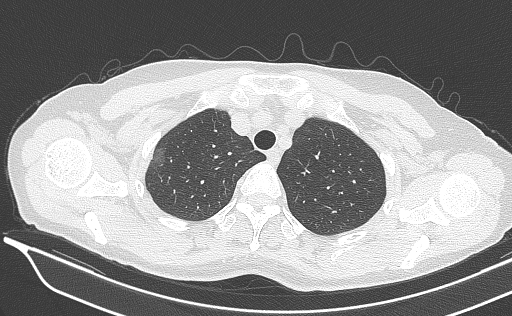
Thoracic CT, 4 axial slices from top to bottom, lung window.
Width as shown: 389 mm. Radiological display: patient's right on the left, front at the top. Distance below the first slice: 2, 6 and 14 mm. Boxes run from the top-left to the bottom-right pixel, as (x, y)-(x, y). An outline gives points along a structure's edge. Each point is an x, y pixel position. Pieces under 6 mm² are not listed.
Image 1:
There is a nodule in the upper right lung, measuring about 17 by 12 mm on this slice. This slice lies near the upper end of the tumor. It lies within (150, 147)-(166, 167).
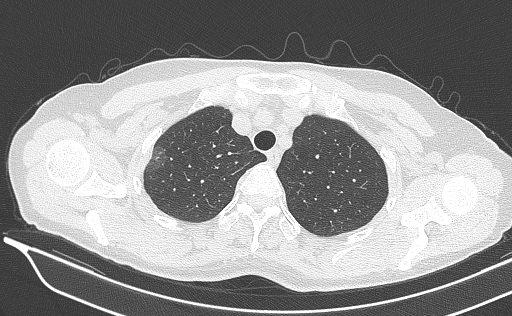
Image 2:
It measures about 23 x 16 mm on this slice. Outline: (158, 145) (160, 145) (162, 149) (165, 151) (166, 155) (169, 157) (169, 160) (160, 169) (155, 169) (152, 173) (150, 173) (145, 166) (150, 163) (151, 156) (153, 153) (154, 154) (155, 153) (156, 147).
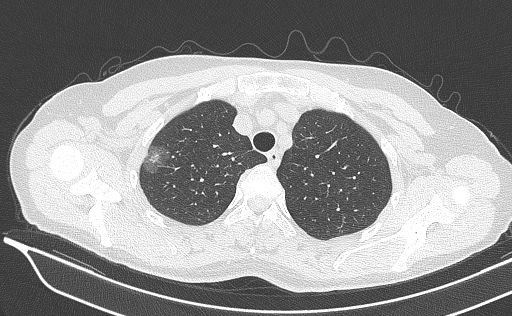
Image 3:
The nodule measures about 2.4 x 2.0 cm here. Its bounding box is (144, 145)-(171, 174).
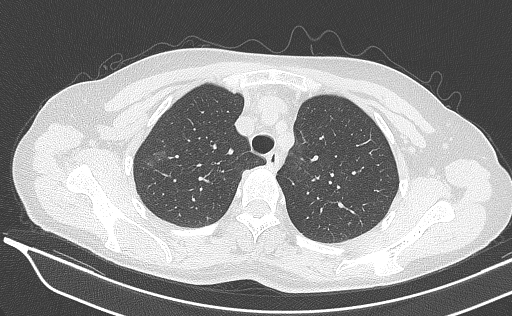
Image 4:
There is a nodule in the upper right lung, surrounded by aerated lung, measuring about 18 x 9 mm on this slice. The tumor is larger on the slices above. It lies within (144, 152)-(166, 165).
IMPRESSION: The nodule measures 24 by 20 mm at its widest and spans 20 mm craniocaudally. Suspicious for primary lung cancer.